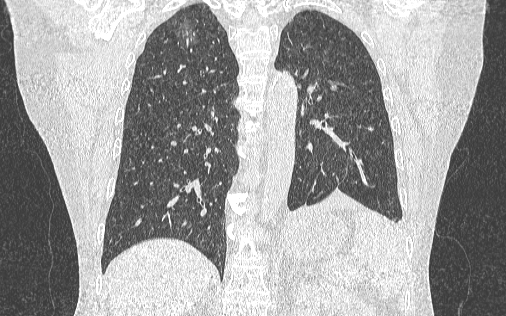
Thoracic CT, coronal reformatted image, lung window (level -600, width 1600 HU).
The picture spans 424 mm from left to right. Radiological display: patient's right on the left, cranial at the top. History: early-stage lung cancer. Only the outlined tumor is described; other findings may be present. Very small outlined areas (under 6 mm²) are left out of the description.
- Findings: A nodule is seen in the upper right lung, surrounded by aerated lung; it measures about 2.6 x 2.2 cm here.
- Impression: This is the known early-stage lung cancer.